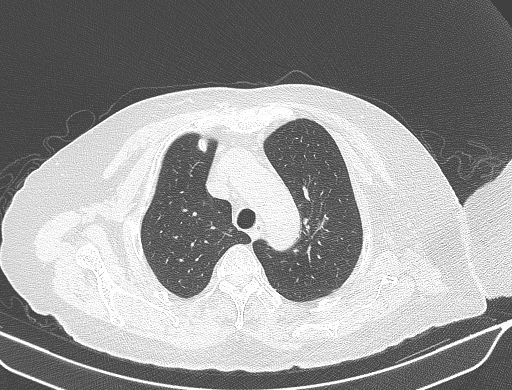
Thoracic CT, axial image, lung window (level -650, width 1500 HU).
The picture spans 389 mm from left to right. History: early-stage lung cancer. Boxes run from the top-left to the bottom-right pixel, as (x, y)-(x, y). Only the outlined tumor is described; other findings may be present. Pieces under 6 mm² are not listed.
- Findings: This slice shows a lesion within the upper left lung, with aerated lung around it, about 13 by 11 mm. This slice lies near the lower end of the tumor.
- Position: It lies within (317, 213)-(330, 228).